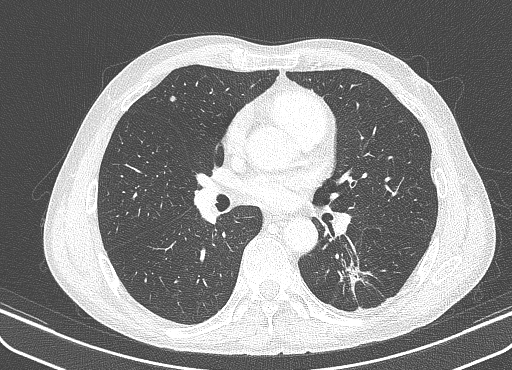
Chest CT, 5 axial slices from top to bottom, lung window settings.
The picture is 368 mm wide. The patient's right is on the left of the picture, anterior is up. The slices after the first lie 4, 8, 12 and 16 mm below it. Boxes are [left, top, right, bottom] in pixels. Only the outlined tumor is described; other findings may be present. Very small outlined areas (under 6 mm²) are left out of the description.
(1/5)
There is a nodule in the mid left lung, toward the back, measuring about 12 x 10 mm on this slice. This slice lies near the upper end of the tumor. It lies within [345, 268, 359, 281].
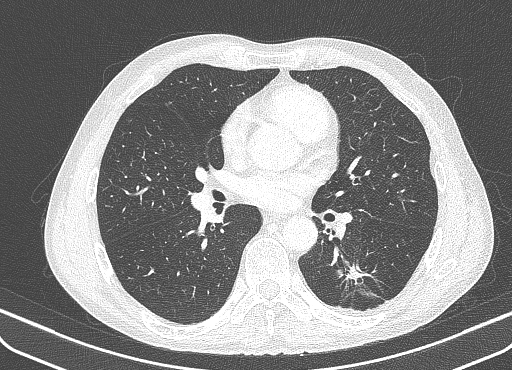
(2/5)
The outlined tumor is cut in two separate parts on this slice. The tumor lies within the mid left lung, with aerated lung around it, toward the back. Part 1 measures about 1.8 x 1.4 cm. Part 2 measures about 7 x 5 mm. Part 1. Its bounding box is [344, 264, 367, 281]. Part 2. Position: [335, 269, 342, 274].
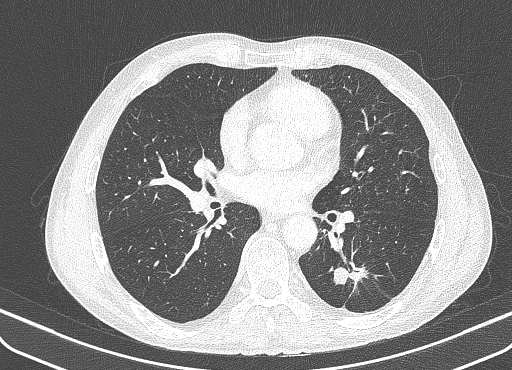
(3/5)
There is a solid nodule in the mid left lung, surrounded by aerated lung, posteriorly, measuring about 2.7 x 1.5 cm on this slice. Its bounding box is [331, 264, 367, 285].
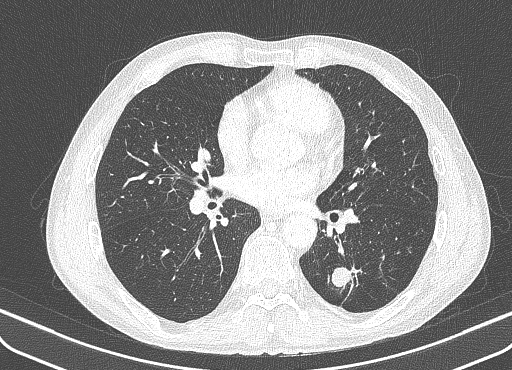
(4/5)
The solid nodule measures about 25 x 16 mm here. Location on the image: [331, 264, 363, 288].
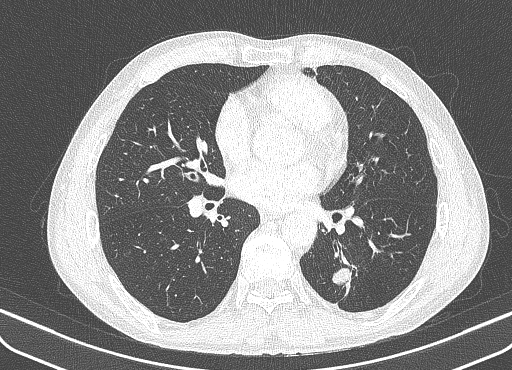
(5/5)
It measures about 22 by 12 mm on this slice. Position: [332, 264, 358, 285].
Conclusion: Solid nodule measuring 27 x 15 mm on its widest slice and 23 mm from top to bottom, volume about 3.7 mL. Concerning for primary lung cancer.